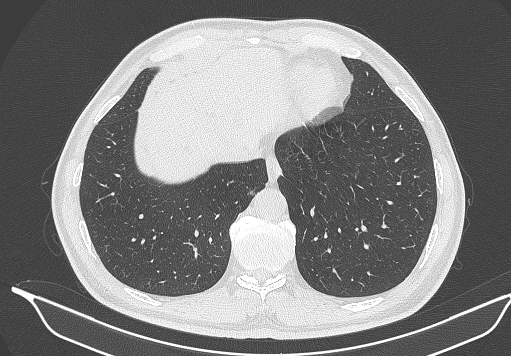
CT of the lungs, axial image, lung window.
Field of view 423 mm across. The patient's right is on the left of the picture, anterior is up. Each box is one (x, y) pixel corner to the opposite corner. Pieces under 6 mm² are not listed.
A nodule is seen within the lower right lung; it measures about 8 x 8 mm here. This slice lies near the lower end of the tumor. Location on the image: (247, 189) to (255, 197).